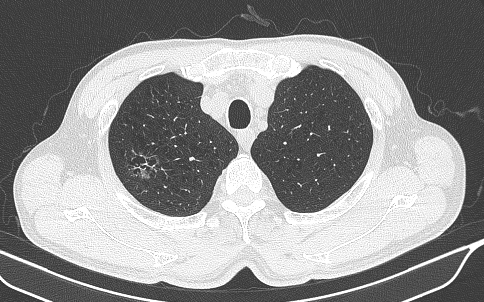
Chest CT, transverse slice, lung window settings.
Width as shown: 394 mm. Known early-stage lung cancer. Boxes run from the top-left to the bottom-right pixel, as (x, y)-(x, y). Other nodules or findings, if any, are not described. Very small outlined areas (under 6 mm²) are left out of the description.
Two separate areas of tumor are outlined on this slice. The tumor lies in the upper right lung, surrounded by aerated lung. Part 1 measures about 25 x 23 mm. Part 2 measures about 5 by 5 mm. Part 1. Its bounding box is (130, 151)-(159, 178). Part 2. Its bounding box is (123, 162)-(128, 167). This is the known early-stage lung cancer.